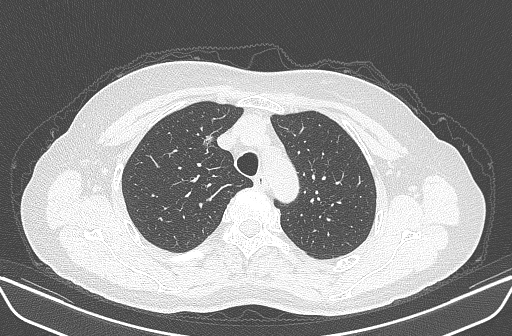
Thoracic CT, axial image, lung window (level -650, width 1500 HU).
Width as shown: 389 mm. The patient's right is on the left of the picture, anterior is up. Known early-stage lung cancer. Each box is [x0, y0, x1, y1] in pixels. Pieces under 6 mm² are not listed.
Nodule in the upper right lung, surrounded by aerated lung, anteriorly, about 12 x 9 mm in this plane. Its bounding box is [202, 134, 213, 147]. In keeping with the known early-stage lung cancer.